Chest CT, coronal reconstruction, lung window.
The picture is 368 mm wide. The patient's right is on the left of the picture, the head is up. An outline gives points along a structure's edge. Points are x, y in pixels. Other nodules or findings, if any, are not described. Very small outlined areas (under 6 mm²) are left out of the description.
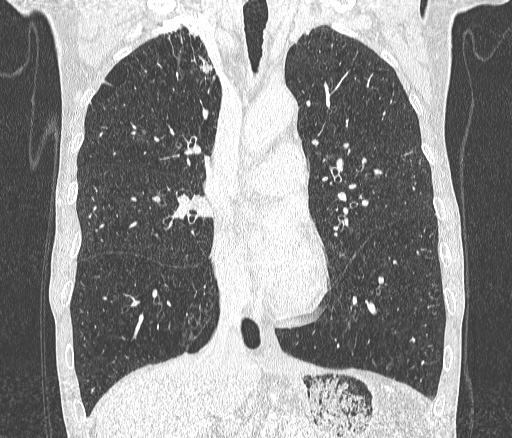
FINDINGS: A nodule is seen in the upper right lung; it measures about 14 x 10 mm here. Only the margin of the tumor lies in this plane. Its edge follows (198, 57) (205, 57) (205, 61) (209, 65) (210, 64) (212, 65) (212, 69) (209, 70) (207, 73) (201, 70) (200, 68) (201, 63) (198, 60).